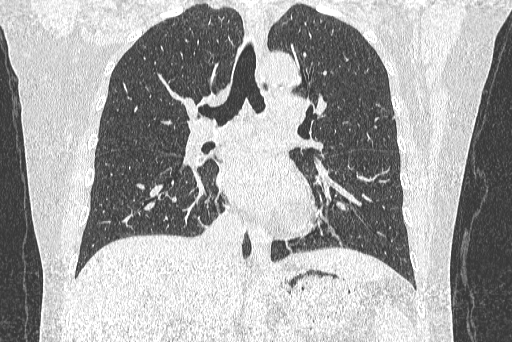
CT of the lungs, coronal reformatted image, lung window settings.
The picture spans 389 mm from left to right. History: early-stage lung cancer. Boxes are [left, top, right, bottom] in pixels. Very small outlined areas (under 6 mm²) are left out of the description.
A nodule is seen within the upper right lung, with aerated lung around it; it measures about 10 x 6 mm here. Position: [200, 21, 205, 32]. In keeping with the known early-stage lung cancer.